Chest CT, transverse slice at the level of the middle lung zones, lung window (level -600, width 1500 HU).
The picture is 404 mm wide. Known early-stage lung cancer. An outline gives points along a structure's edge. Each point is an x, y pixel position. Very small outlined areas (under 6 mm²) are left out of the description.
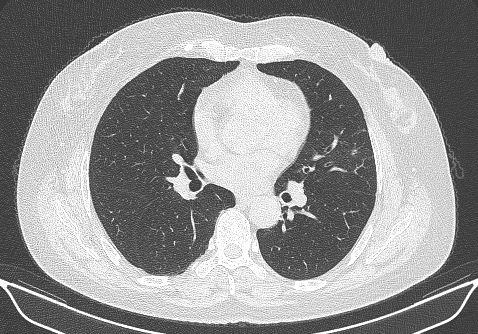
This slice shows a nodule within the mid left lung, with aerated lung around it, about 8 by 7 mm. This slice lies near the upper end of the tumor. Its edge follows 352,148 355,149 357,152 351,156 349,154 349,152.